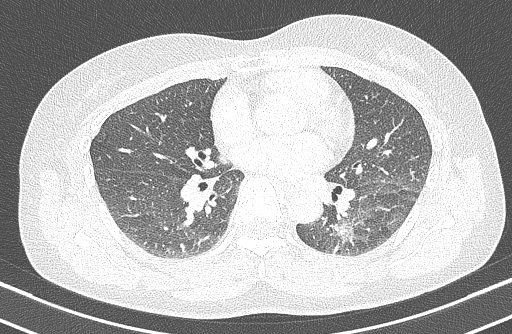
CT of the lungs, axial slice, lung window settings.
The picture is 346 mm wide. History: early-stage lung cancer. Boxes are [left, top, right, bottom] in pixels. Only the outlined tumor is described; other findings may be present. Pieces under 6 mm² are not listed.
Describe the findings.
A lesion is seen in the left lung, toward the back; it measures about 1.2 x 1.1 cm here. This slice lies near the upper end of the tumor.
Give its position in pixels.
Position: [335, 222, 350, 237].